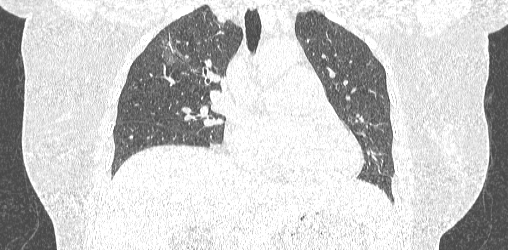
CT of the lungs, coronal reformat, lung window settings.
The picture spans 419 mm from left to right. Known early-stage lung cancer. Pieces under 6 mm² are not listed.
Findings: There is a nodule in the upper right lung, surrounded by aerated lung, measuring about 2.8 x 2.0 cm on this plane.
Impression: In keeping with the known early-stage lung cancer.